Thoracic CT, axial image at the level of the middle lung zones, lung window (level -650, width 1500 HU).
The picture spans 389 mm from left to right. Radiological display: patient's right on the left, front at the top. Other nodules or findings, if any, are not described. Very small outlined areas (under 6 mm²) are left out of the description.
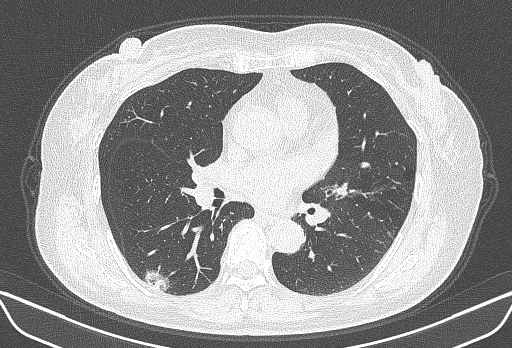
Findings: A nodule is seen within the mid right lung, posteriorly; it measures about 22 by 15 mm here.
Impression: Suspicious for primary lung cancer.